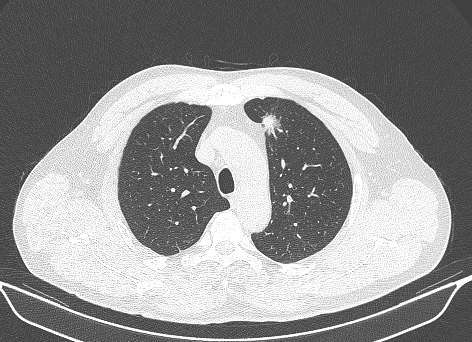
CT of the chest, axial slice through the upper lungs, lung window settings.
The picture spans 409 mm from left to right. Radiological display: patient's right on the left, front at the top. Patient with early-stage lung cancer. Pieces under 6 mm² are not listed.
- Findings: There is a nodule in the upper left lung, anteriorly, measuring about 2.1 x 1.7 cm on this slice.
- Impression: In keeping with the known early-stage lung cancer.